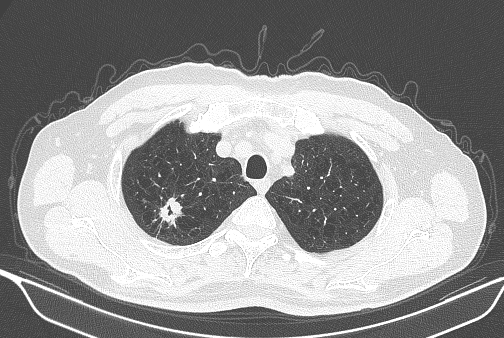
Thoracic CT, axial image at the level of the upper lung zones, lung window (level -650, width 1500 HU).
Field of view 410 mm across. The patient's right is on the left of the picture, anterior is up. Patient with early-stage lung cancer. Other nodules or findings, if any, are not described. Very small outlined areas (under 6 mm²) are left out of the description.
FINDINGS: There is a solid nodule in the upper right lung, surrounded by aerated lung, measuring about 24 by 22 mm on this slice.
IMPRESSION: In keeping with the known early-stage lung cancer.